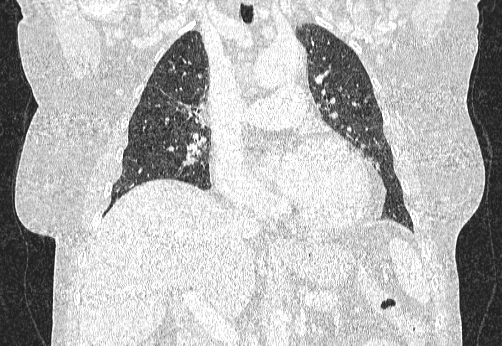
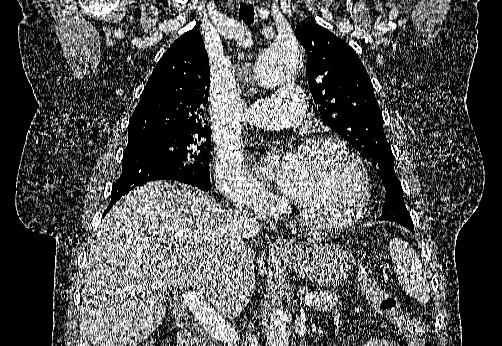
Chest CT, coronal reconstruction, lung window, then mediastinal window.
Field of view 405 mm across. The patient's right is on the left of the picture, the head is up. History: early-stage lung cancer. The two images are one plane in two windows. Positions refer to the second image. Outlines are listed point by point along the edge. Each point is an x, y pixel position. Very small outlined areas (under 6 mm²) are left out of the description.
FINDINGS: Solid nodule in the lower right lung, surrounded by aerated lung, about 21 x 14 mm in this plane. Outline: 193,146 196,148 196,150 198,152 198,159 195,162 195,166 194,168 190,168 188,164 186,166 186,168 183,169 181,168 181,161 185,159 186,150 192,148.
Impression: This is the known early-stage lung cancer.